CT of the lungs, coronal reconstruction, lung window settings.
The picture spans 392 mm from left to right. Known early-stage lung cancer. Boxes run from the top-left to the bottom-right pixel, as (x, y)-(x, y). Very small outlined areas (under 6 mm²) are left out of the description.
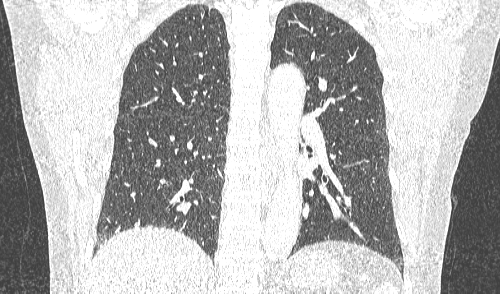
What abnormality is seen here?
A nodule is seen within the mid right lung, with aerated lung around it; it measures about 7 x 5 mm here. Only the margin of the tumor lies in this plane.
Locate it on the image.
It lies within (198, 120)-(202, 127).